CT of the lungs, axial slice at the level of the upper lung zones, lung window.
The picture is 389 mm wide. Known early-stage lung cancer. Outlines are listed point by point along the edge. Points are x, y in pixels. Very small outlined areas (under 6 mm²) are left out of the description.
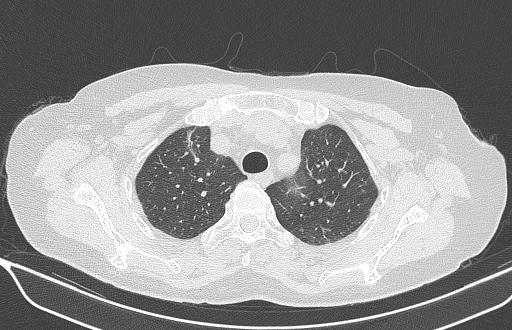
- Findings: There is a nodule within the upper right lung, with aerated lung around it, toward the front, measuring about 20 by 13 mm on this slice.
- Position: Its outline runs through 188,132 189,134 192,135 195,143 200,147 198,154 196,156 190,153 189,148 186,150 183,148 187,144 186,135.
- Impression: This is the known early-stage lung cancer.